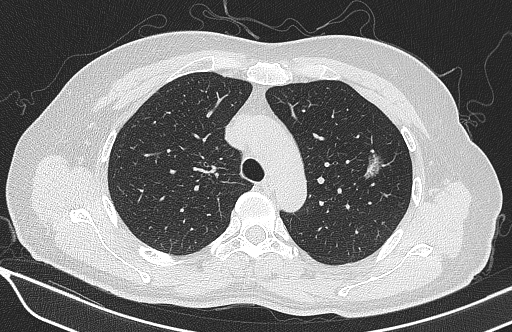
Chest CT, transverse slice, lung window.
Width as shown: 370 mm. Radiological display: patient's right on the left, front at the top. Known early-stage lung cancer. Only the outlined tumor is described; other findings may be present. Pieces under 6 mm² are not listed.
Nodule in the upper left lung, surrounded by aerated lung, about 1.9 x 1.4 cm in this plane. This is the known early-stage lung cancer.